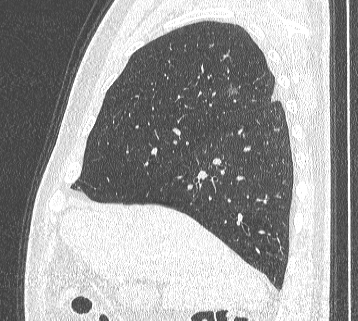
CT of the chest, sagittal reconstruction of the right lung, lung window settings.
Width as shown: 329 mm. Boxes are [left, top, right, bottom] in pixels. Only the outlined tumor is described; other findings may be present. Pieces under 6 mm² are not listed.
FINDINGS: There is a ground-glass nodule in the right lung, surrounded by aerated lung, posteriorly, measuring about 16 x 13 mm on this plane. Position: [226, 85, 238, 97].
Conclusion: Primary lung cancer should be considered.